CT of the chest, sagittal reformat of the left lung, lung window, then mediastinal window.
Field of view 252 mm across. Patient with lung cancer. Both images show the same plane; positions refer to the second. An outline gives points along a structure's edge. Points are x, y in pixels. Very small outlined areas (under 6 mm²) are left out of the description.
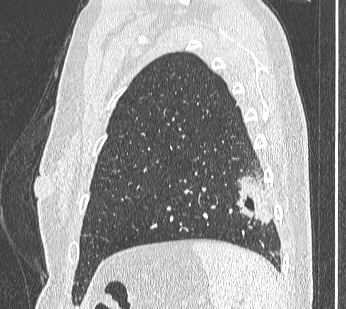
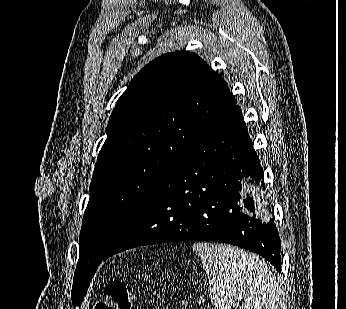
{"findings": "A mass is seen in the lower left lung, toward the back; it measures about 39 x 29 mm here.", "position": "Its outline runs through 245,174 257,184 262,184 263,188 268,192 270,199 274,203 270,209 270,219 268,221 257,221 253,216 244,217 235,213 233,210 233,206 237,202 237,195 241,194 240,189 237,186 237,180 240,177 244,177.", "impression": "This is the known lung cancer."}